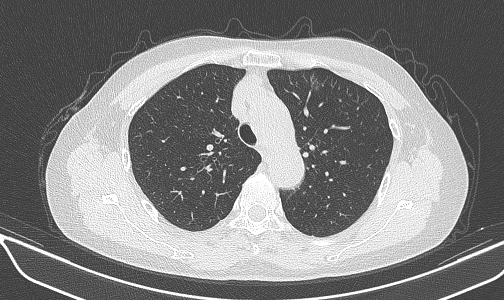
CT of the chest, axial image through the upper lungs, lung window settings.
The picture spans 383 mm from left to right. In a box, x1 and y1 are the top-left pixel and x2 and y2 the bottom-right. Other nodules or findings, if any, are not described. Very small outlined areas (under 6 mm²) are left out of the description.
- Findings: This slice shows a pure ground-glass nodule in the upper left lung, surrounded by aerated lung, toward the front, about 1.4 x 1.2 cm.
- Position: Its bounding box is x1=309 y1=75 x2=322 y2=92.
- Impression: Primary lung cancer should be considered.